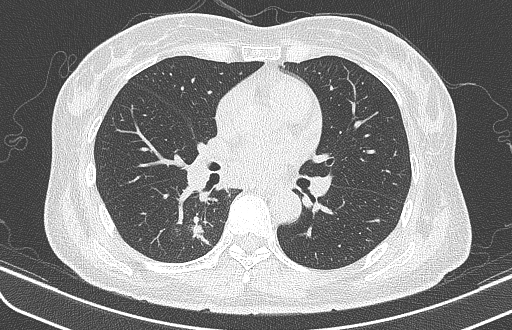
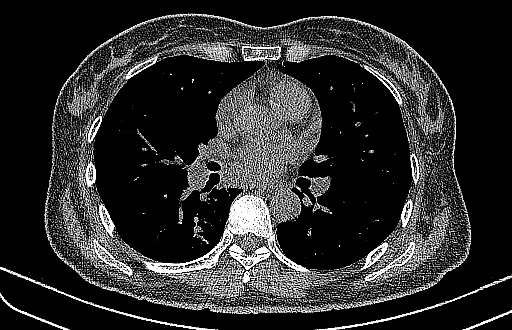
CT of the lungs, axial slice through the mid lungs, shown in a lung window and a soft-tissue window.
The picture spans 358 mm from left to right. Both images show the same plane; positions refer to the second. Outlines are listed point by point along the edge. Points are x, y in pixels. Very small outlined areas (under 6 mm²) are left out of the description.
A nodule is seen in the mid right lung, posteriorly; it measures about 18 by 13 mm here. This slice lies near the upper end of the tumor. Its edge follows (196, 217) (200, 219) (200, 225) (204, 229) (204, 233) (207, 236) (204, 240) (200, 238) (195, 238) (186, 230) (188, 226) (193, 225) (192, 221).